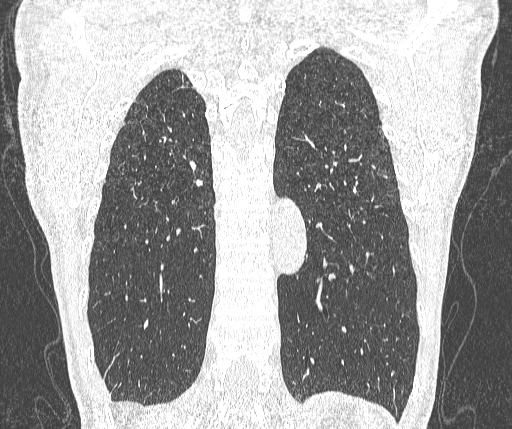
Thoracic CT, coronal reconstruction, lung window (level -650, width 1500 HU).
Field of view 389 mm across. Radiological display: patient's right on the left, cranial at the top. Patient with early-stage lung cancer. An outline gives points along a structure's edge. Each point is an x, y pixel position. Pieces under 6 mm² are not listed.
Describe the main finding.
A nodule is seen in the mid left lung, surrounded by aerated lung; it measures about 5 x 5 mm here. Only the margin of the tumor lies in this plane.
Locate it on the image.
Outline: (386, 174) (390, 175) (390, 178) (386, 179) (385, 178).